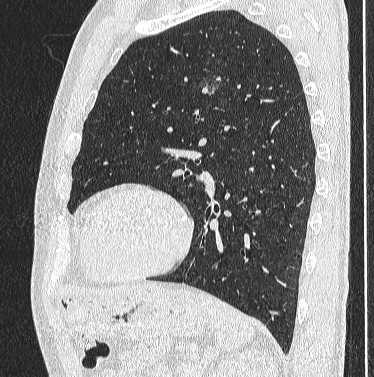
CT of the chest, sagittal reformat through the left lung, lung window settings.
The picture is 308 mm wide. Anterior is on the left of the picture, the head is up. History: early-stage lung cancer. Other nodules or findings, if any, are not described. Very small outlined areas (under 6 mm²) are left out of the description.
- Findings: There is a nodule in the upper left lung, surrounded by aerated lung, measuring about 24 x 19 mm on this plane.
- Impression: This is the known early-stage lung cancer.